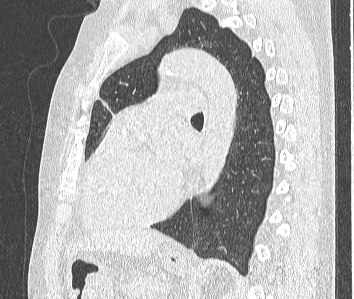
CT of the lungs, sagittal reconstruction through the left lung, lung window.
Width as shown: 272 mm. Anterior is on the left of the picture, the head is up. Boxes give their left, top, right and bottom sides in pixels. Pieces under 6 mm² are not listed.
Findings: A nodule is seen within the upper left lung; it measures about 1.2 x 1.1 cm here. Position: left=197, top=38, right=210, bottom=47.
Summary: Concerning for primary lung cancer.